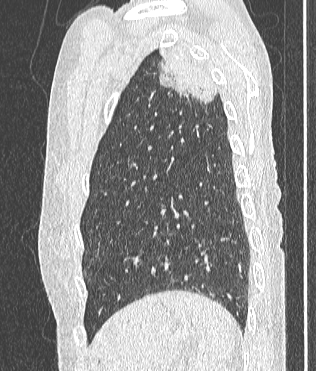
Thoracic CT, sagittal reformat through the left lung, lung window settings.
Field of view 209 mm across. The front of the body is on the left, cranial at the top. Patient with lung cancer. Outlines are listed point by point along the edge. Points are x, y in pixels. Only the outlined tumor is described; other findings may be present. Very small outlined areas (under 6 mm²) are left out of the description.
Solid mass in the upper left lung, about 5.0 x 3.0 cm in this plane. Its edge follows 171,44 183,44 187,48 187,53 210,74 215,88 214,100 211,104 204,104 199,97 184,99 181,94 160,84 158,65 162,48 166,47 168,50. This is the known lung cancer.